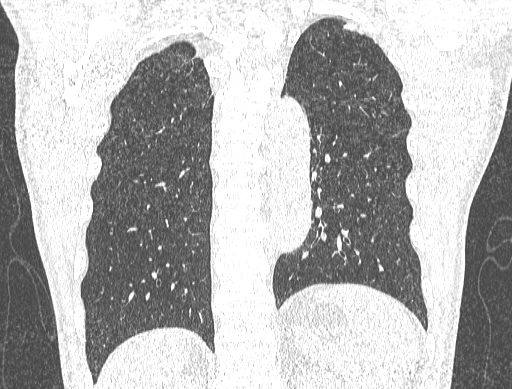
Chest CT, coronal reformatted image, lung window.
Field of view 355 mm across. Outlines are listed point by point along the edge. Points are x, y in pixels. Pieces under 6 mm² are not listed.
A lesion is seen in the upper right lung, surrounded by aerated lung; it measures about 9 x 5 mm here. Only the margin of the tumor lies in this plane. Its outline runs through 181,55 183,55 182,59 185,61 185,65 183,65 182,67 181,65 179,65 179,61 182,59.